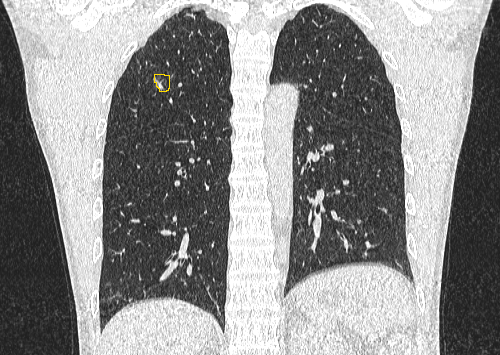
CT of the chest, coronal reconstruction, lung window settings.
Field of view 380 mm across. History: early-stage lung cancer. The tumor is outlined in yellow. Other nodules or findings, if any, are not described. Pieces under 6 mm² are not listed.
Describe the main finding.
There is a nodule within the upper right lung, with aerated lung around it, measuring about 15 by 12 mm on this plane. This is the known early-stage lung cancer.